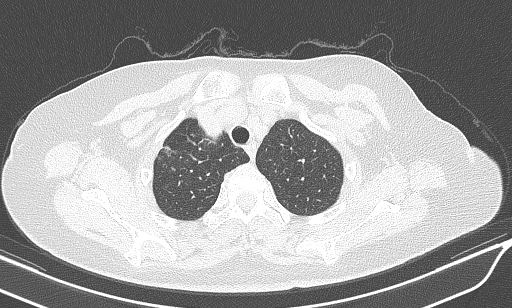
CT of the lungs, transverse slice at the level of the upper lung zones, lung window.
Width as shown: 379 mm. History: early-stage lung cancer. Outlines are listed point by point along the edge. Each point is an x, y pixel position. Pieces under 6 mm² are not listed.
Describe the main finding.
Lesion within the upper right lung, about 1.7 x 1.3 cm in this plane. This slice lies near the upper end of the tumor.
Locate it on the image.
Outline: (166, 145) (171, 150) (175, 149) (177, 151) (178, 150) (180, 151) (173, 157) (172, 161) (165, 162) (159, 159) (160, 157) (159, 153) (164, 151).